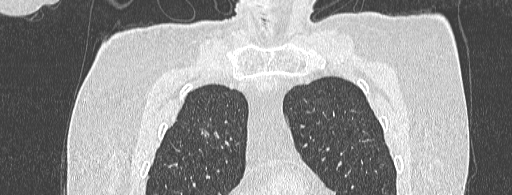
CT of the lungs, coronal reconstruction, lung window.
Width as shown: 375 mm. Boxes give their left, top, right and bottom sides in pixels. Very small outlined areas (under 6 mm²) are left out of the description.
Two separate areas of tumor are outlined on this plane. The tumor lies in the right lung, surrounded by aerated lung. Part 1 measures about 14 by 8 mm. Part 2 measures about 6 x 5 mm. Part 1. Position: left=201, top=127, right=212, bottom=141. Part 2. Position: left=212, top=131, right=219, bottom=137. Primary lung cancer should be considered.